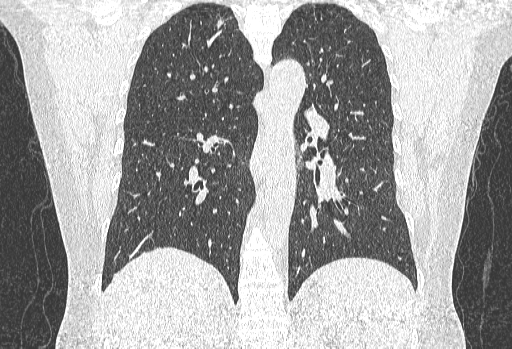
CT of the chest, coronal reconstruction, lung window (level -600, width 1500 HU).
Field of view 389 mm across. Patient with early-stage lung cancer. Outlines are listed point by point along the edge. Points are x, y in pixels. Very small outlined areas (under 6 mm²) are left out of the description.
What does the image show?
A nodule is seen within the upper right lung; it measures about 11 x 9 mm here. In keeping with the known early-stage lung cancer.
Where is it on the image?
Its edge follows (220, 20) (224, 22) (225, 24) (227, 24) (227, 31) (220, 32) (220, 30) (217, 29) (217, 24).